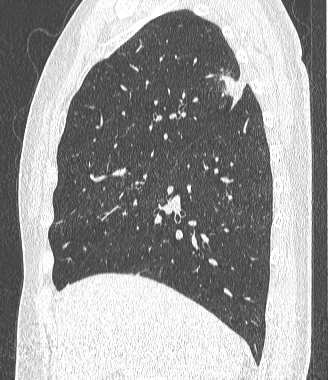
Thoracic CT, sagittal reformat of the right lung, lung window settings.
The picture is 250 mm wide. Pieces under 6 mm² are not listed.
On this image: There is a solid lesion in the upper right lung, posteriorly, measuring about 29 x 19 mm on this plane.
Summary: Primary lung cancer should be considered.